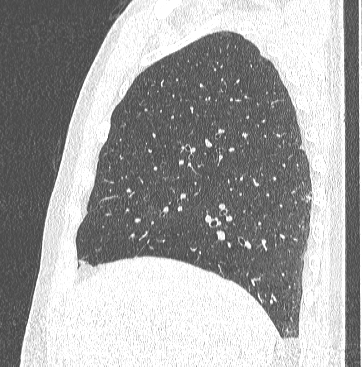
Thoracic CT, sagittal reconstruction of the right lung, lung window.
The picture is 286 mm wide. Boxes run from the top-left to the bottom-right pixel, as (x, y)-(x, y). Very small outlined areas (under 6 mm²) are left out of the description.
On this image: There is a nodule within the right lung, posteriorly, measuring about 8 x 5 mm on this plane. Position: (307, 191)-(311, 200).
Impression: Primary lung cancer should be considered.